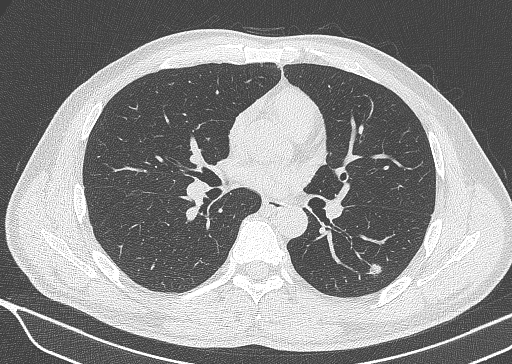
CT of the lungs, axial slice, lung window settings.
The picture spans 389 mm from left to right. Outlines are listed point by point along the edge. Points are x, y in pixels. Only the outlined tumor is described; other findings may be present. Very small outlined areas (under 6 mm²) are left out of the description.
Description: There is a solid nodule in the mid left lung, surrounded by aerated lung, posteriorly, measuring about 12 by 9 mm on this slice. Its edge follows 373,264 376,264 380,267 381,272 378,278 371,274 370,268.
IMPRESSION: Suspicious for primary lung cancer.